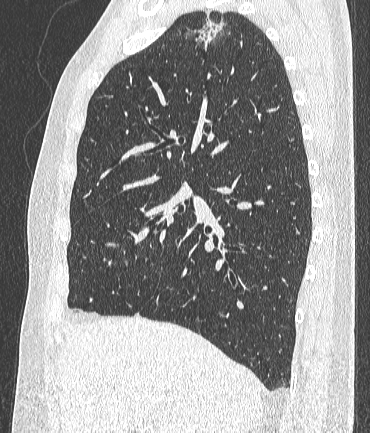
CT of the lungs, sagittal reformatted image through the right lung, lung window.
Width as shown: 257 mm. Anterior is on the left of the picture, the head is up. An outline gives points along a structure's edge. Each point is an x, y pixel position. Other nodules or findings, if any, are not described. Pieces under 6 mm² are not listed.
FINDINGS: A nodule is seen within the upper right lung, with aerated lung around it; it measures about 30 by 25 mm here. Outline: 205,12 212,19 217,19 221,14 227,19 227,38 214,41 212,47 209,48 205,45 200,47 195,44 194,39 188,35 192,27 195,29 202,26 205,21.
IMPRESSION: Primary lung cancer should be considered.